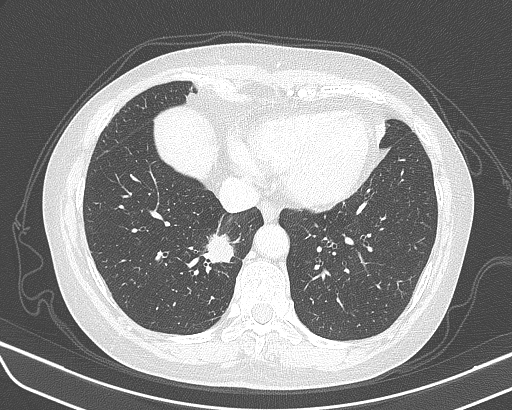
Thoracic CT, transverse slice through the lower lungs, lung window.
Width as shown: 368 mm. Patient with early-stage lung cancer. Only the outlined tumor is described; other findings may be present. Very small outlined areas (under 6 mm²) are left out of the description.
Findings: This slice shows a solid lesion within the lower right lung, about 25 x 22 mm.
Conclusion: This is the known early-stage lung cancer.